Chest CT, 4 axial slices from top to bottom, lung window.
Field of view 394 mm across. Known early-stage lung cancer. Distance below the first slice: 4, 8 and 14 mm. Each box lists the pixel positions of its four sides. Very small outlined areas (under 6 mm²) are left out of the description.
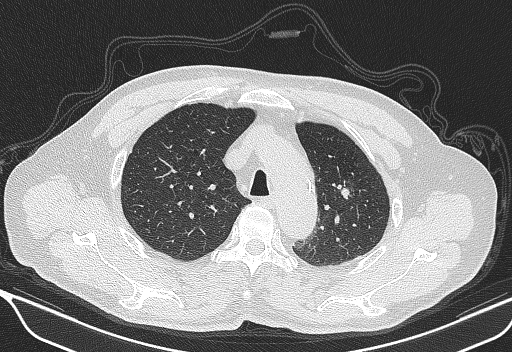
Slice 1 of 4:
Nodule within the upper left lung, with aerated lung around it, about 12 x 9 mm in this plane. Its bounding box is left=339, top=185, right=351, bottom=199.
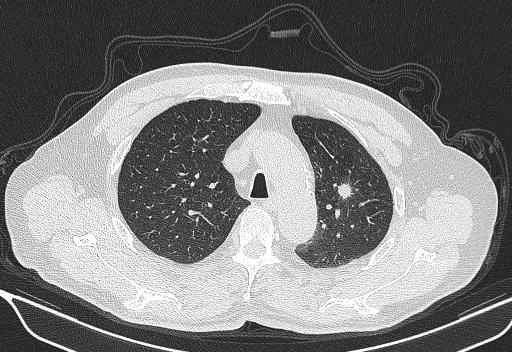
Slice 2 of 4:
The solid nodule measures about 15 x 14 mm here. Its bounding box is left=337, top=182, right=355, bottom=199.
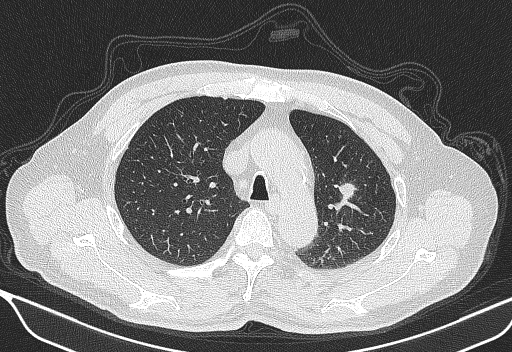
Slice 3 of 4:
There is a solid nodule in the left lung, surrounded by aerated lung, measuring about 1.9 x 1.3 cm on this slice.
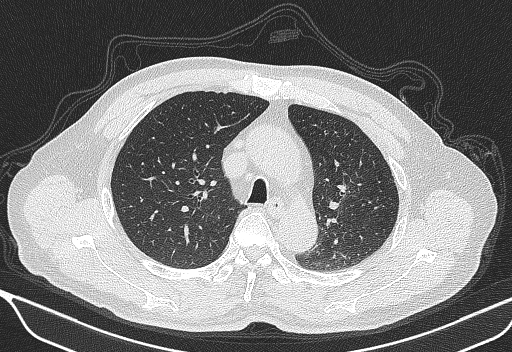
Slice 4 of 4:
The nodule measures about 10 by 9 mm here. Position: left=339, top=186, right=349, bottom=198.
Impression: Solid nodule measuring 19 x 13 mm on its widest slice and 19 mm from top to bottom, volume about 1.8 mL. This is the known early-stage lung cancer.